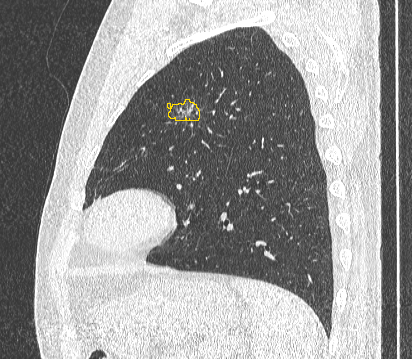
Thoracic CT, sagittal reformat through the left lung, lung window (level -600, width 1500 HU).
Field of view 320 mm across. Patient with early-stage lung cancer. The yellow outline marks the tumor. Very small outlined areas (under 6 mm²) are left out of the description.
- Findings: This plane shows a lesion within the left lung, with aerated lung around it, about 24 by 17 mm.
- Impression: This is the known early-stage lung cancer.